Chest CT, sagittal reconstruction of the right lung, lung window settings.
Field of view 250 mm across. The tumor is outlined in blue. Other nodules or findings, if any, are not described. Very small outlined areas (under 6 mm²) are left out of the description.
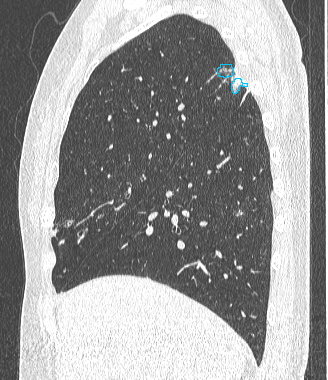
- Findings: The outlined tumor is cut in two separate parts on this plane. The tumor lies within the upper right lung, posteriorly. Part 1 measures about 1.2 x 1.0 cm. Part 2 measures about 11 x 7 mm.
- Impression: Concerning for primary lung cancer.